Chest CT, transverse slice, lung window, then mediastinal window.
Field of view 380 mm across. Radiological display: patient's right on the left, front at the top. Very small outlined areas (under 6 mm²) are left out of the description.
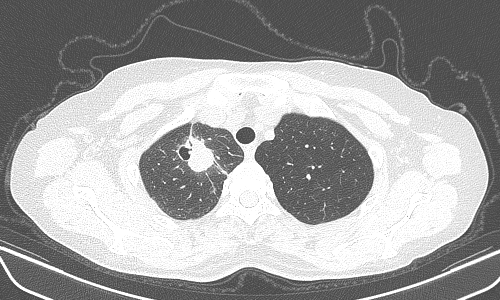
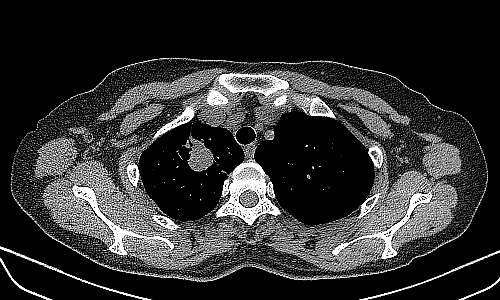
{"findings": "This slice shows a mass in the upper right lung, about 3.0 x 2.5 cm.", "impression": "Primary lung cancer should be considered."}